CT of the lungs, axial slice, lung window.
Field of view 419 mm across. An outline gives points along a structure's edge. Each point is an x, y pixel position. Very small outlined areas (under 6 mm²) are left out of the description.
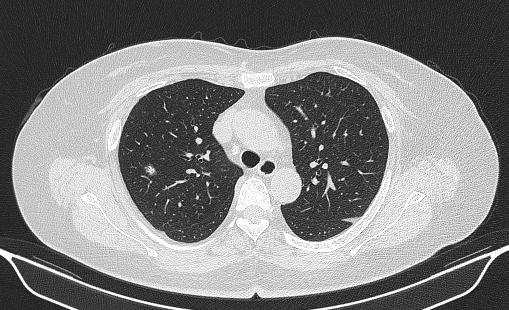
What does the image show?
Nodule within the upper right lung, with aerated lung around it, about 12 x 10 mm in this plane. Suspicious for primary lung cancer.
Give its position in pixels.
Outline: 147,164 151,164 155,167 154,170 155,174 153,176 149,175 145,171 145,166.